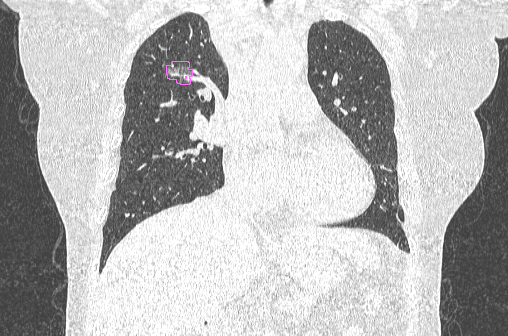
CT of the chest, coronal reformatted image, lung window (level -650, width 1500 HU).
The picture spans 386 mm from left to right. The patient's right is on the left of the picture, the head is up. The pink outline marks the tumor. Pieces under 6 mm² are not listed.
Nodule within the upper right lung, with aerated lung around it, about 21 by 18 mm in this plane. Primary lung cancer should be considered.